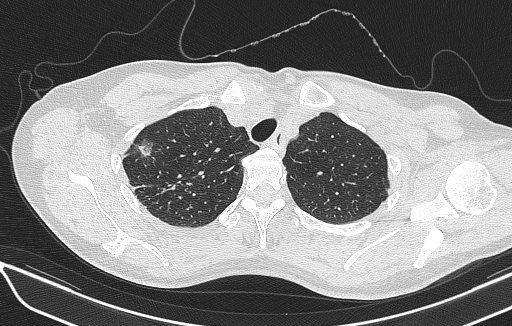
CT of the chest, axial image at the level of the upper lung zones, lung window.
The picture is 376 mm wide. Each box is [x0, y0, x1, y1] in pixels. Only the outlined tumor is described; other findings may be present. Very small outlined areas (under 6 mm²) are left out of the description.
Nodule in the upper right lung, surrounded by aerated lung, about 1.6 x 1.5 cm in this plane. Its bounding box is [135, 139, 154, 159]. Primary lung cancer should be considered.